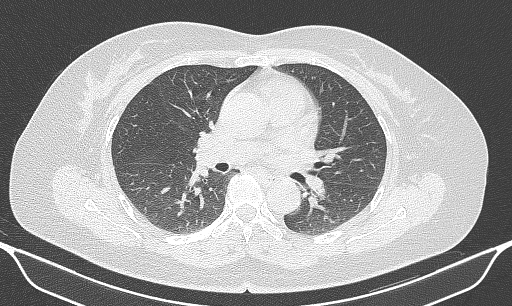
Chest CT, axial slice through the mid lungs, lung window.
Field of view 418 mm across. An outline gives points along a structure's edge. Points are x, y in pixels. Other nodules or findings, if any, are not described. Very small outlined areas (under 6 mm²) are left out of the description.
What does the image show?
This slice shows a nodule in the mid right lung, posteriorly, about 10 x 5 mm. This slice lies near the upper end of the tumor.
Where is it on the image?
Its edge follows 220,201 223,203 223,206 222,210 219,212 217,210 217,208 218,203.